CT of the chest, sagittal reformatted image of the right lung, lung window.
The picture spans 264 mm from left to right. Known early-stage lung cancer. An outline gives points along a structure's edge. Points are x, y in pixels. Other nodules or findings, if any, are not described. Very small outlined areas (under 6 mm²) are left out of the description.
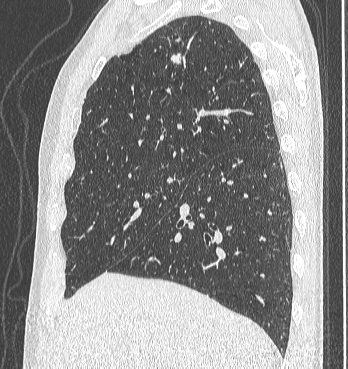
Findings: This plane shows a nodule within the upper right lung, with aerated lung around it, about 13 x 10 mm. Only the margin of the tumor lies in this plane. Outline: 175,53 186,55 186,61 177,63 174,61 172,62 171,58.